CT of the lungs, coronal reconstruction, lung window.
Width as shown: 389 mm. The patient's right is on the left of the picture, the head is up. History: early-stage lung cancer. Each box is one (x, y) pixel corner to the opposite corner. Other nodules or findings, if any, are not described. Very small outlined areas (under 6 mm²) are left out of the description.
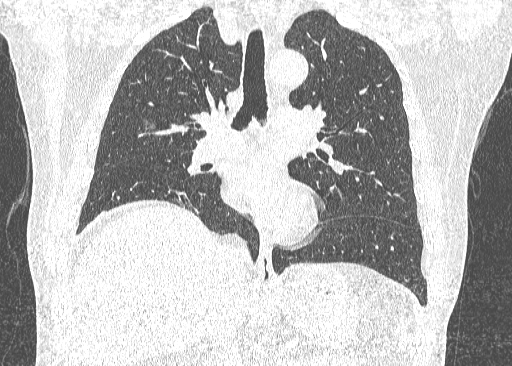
Description: Pure ground-glass nodule in the right lung, surrounded by aerated lung, about 13 by 9 mm in this plane. Its bounding box is (141, 118) to (154, 131).
Summary: This is the known early-stage lung cancer.